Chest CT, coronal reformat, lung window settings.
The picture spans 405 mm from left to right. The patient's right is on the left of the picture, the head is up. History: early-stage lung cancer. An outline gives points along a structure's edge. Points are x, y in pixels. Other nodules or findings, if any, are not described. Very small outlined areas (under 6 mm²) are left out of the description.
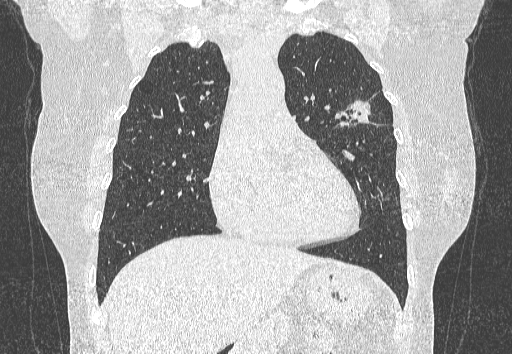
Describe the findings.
Mass in the left lung, surrounded by aerated lung, about 32 by 24 mm in this plane. This is the known early-stage lung cancer.
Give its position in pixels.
Its outline runs through (352, 100) (366, 101) (373, 106) (373, 108) (369, 111) (370, 123) (356, 125) (355, 128) (349, 127) (342, 128) (342, 126) (337, 122) (337, 114) (340, 113) (341, 111) (345, 110) (347, 108) (347, 106) (351, 103).